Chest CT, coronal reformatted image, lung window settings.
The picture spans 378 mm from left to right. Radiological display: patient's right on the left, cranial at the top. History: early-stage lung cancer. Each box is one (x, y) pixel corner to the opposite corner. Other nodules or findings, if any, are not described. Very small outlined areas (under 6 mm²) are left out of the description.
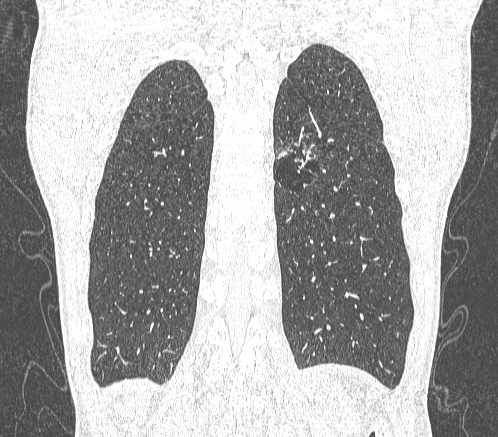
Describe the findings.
The outlined tumor is cut in three separate parts on this plane. The tumor lies in the mid left lung, surrounded by aerated lung. Part 1 measures about 14 by 11 mm. Part 2 measures about 5 x 3 mm. Part 3 measures about 5 x 3 mm. This plane passes near the tumor's edge.
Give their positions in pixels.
Part 1. Its bounding box is (297, 150) to (310, 165). Part 2. Its bounding box is (283, 150) to (286, 156). Part 3. Its bounding box is (288, 147) to (291, 153).